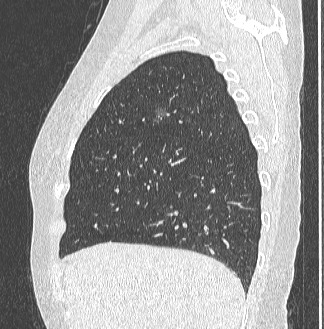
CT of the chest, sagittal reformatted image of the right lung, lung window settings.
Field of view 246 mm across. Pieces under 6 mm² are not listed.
A nodule is seen within the mid right lung, with aerated lung around it; it measures about 1.9 x 1.2 cm here. Suspicious for primary lung cancer.